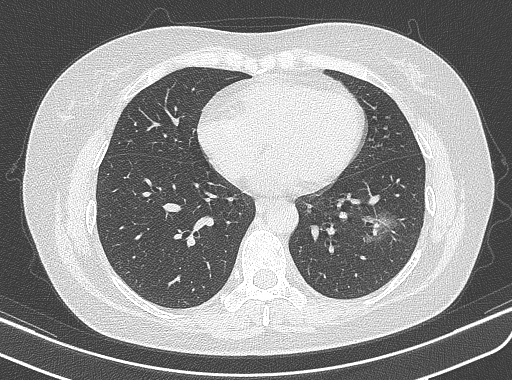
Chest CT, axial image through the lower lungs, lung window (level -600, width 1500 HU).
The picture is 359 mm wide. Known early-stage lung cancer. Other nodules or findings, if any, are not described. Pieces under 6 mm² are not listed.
Description: There is a lesion in the lower left lung, surrounded by aerated lung, measuring about 28 by 19 mm on this slice.
Impression: This is the known early-stage lung cancer.